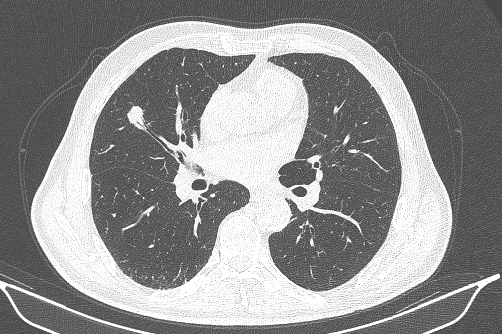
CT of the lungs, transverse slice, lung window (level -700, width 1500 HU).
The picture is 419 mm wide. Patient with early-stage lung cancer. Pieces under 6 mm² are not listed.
Findings: There is a solid nodule within the mid right lung, with aerated lung around it, anteriorly, measuring about 22 by 15 mm on this slice.
Conclusion: This is the known early-stage lung cancer.